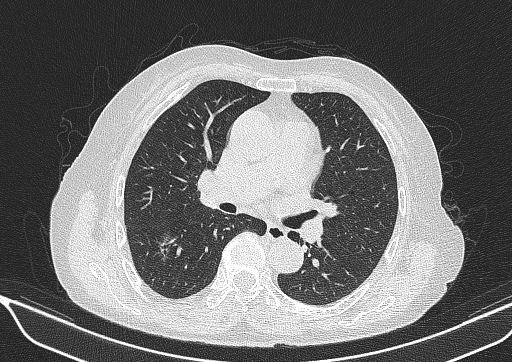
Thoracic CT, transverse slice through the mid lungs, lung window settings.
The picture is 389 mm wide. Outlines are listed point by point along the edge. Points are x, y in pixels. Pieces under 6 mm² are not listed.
{"findings": "This slice shows a nodule within the mid right lung, with aerated lung around it, toward the back, about 2.6 x 1.8 cm.", "position": "Its outline runs through (164, 233) (169, 234) (174, 238) (175, 240) (174, 244) (177, 247) (176, 250) (173, 251) (169, 255) (170, 257) (167, 260) (167, 264) (165, 266) (161, 264) (161, 260) (163, 256) (161, 255) (159, 251) (160, 248) (159, 243) (155, 240) (157, 236) (161, 236).", "impression": "Primary lung cancer should be considered."}